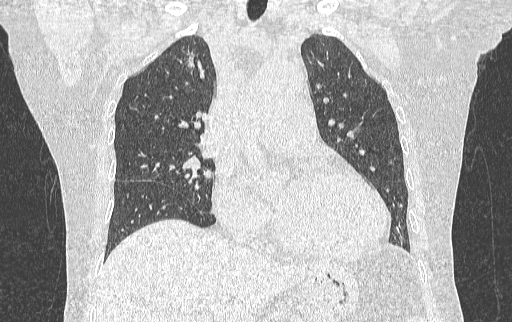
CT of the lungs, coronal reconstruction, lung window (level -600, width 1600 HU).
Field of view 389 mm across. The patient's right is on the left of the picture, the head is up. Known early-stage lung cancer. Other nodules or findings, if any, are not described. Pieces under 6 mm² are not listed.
On this image: This plane shows a nodule in the upper right lung, surrounded by aerated lung, about 17 by 15 mm.
IMPRESSION: This is the known early-stage lung cancer.